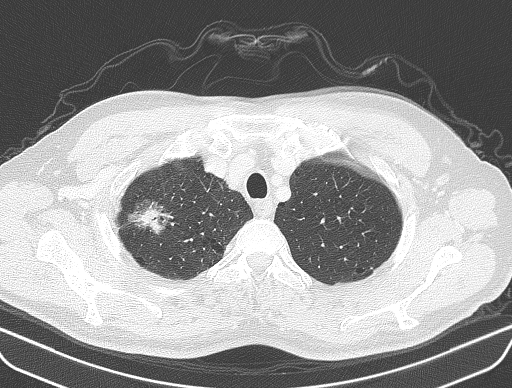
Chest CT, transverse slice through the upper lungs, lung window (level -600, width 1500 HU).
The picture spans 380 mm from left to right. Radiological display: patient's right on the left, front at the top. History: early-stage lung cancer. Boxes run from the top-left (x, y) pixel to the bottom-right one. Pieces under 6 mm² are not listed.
- Findings: Mass within the upper right lung, with aerated lung around it, about 3.4 x 2.6 cm in this plane.
- Position: It lies within (129, 200) to (173, 235).
- Impression: This is the known early-stage lung cancer.